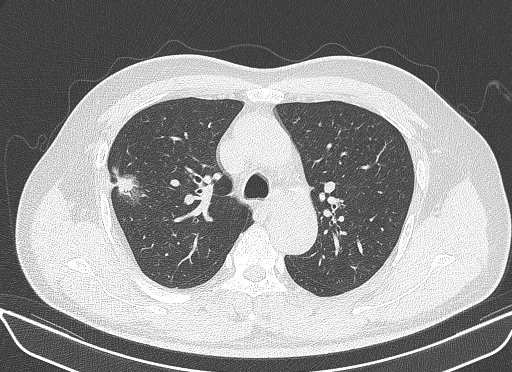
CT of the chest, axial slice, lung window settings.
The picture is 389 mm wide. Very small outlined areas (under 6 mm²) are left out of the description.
FINDINGS: A mass is seen in the right lung, surrounded by aerated lung; it measures about 30 x 20 mm here.
Summary: Concerning for primary lung cancer.